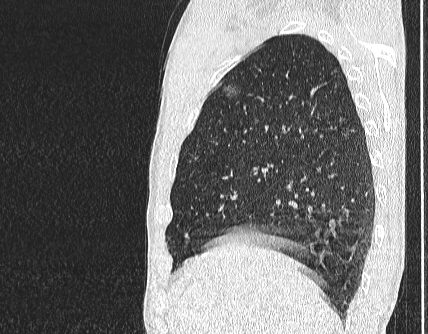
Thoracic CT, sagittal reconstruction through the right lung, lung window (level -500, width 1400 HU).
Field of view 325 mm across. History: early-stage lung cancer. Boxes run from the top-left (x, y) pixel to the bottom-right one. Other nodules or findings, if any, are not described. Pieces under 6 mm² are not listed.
- Findings: A pure ground-glass nodule is seen within the upper right lung, with aerated lung around it, toward the front; it measures about 1.5 x 1.2 cm here.
- Position: It lies within (224, 84) to (238, 98).
- Impression: This is the known early-stage lung cancer.